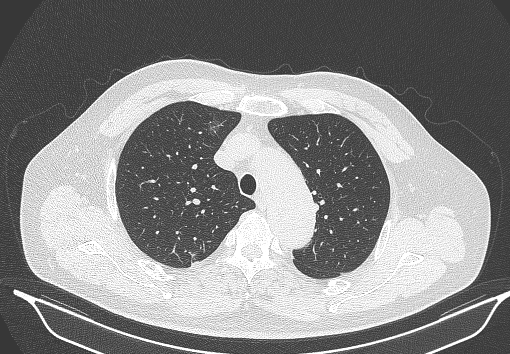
CT of the chest, axial image, lung window settings.
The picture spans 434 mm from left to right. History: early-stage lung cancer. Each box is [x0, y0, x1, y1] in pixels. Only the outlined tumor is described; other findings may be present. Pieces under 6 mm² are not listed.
Nodule within the upper right lung, toward the front, about 1.5 x 1.4 cm in this plane. Its bounding box is [207, 120, 221, 135]. In keeping with the known early-stage lung cancer.